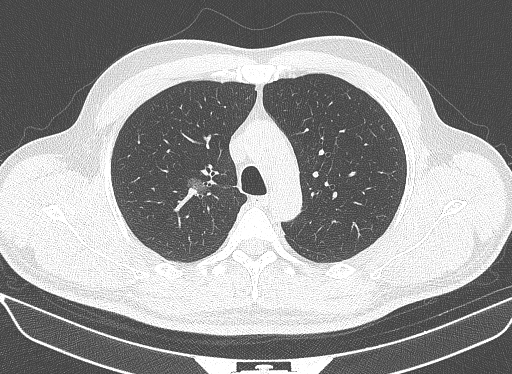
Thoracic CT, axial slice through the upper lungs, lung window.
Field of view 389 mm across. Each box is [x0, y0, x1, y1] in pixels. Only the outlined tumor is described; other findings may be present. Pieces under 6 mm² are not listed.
On this image: A nodule is seen within the upper right lung, with aerated lung around it; it measures about 21 by 17 mm here. Its bounding box is [184, 177, 207, 201].
Conclusion: Suspicious for primary lung cancer.